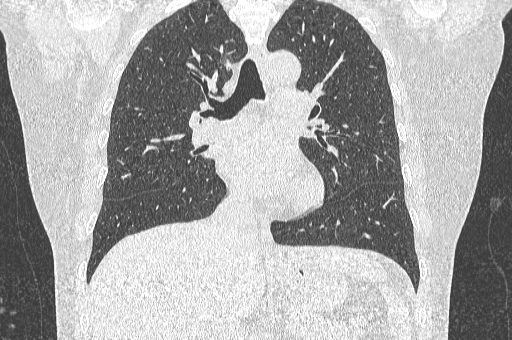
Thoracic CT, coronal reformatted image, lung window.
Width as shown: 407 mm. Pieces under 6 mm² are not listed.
- Findings: A nodule is seen in the upper right lung; it measures about 16 x 11 mm here.
- Impression: Concerning for primary lung cancer.